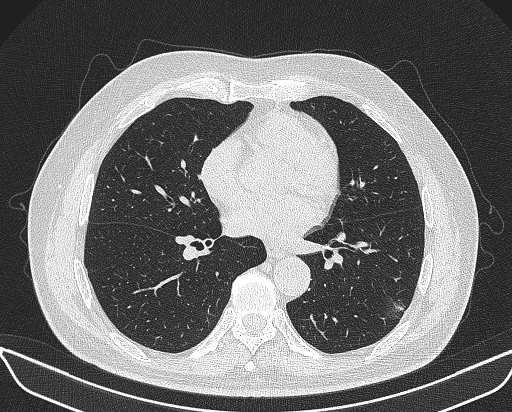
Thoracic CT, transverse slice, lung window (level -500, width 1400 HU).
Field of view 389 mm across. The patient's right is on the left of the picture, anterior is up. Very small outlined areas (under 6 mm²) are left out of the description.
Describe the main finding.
This slice shows a nodule in the mid left lung, posteriorly, about 16 x 12 mm. Primary lung cancer should be considered.